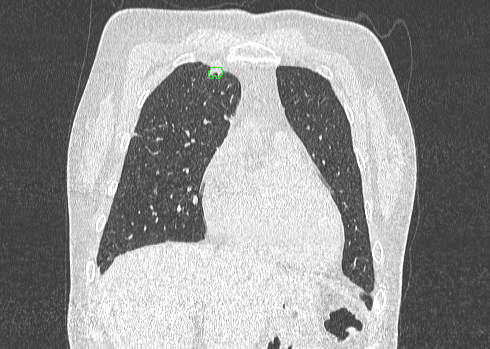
CT of the chest, coronal reformatted image, lung window (level -600, width 1600 HU).
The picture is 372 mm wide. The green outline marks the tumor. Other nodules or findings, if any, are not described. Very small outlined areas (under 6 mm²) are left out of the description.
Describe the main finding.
Nodule in the upper right lung, about 11 x 9 mm in this plane. Only the margin of the tumor lies in this plane.